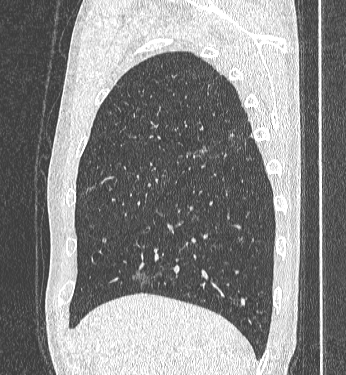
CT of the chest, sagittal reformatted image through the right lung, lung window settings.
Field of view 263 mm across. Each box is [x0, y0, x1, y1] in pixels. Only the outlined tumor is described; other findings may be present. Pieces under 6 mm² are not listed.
On this image: This plane shows a nodule within the lower right lung, with aerated lung around it, about 14 by 13 mm. Its bounding box is [133, 271, 150, 283].
Impression: Primary lung cancer should be considered.